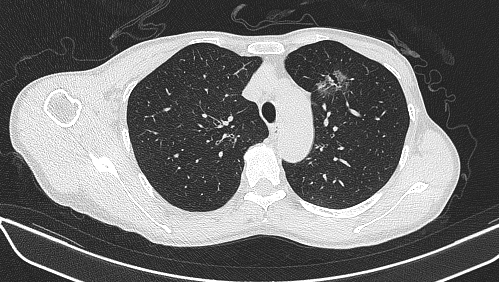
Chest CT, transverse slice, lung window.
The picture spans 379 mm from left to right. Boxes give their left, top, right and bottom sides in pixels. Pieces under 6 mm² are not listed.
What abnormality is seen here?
Nodule in the upper left lung, surrounded by aerated lung, anteriorly, about 26 by 17 mm in this plane. Suspicious for primary lung cancer.
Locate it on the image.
Position: left=317, top=70, right=349, bottom=94.